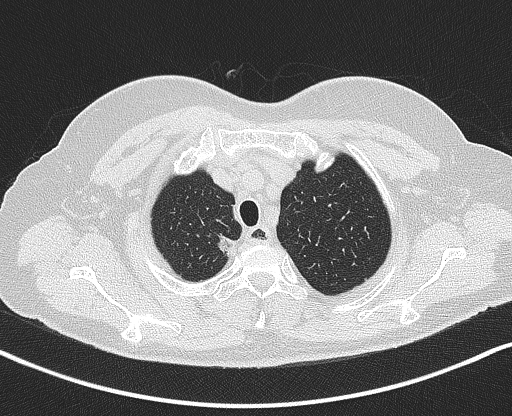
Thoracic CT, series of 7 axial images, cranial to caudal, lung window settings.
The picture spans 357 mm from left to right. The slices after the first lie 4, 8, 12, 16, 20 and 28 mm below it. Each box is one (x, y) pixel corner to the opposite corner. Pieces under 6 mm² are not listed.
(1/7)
Lesion within the upper right lung, about 1.6 x 1.5 cm in this plane.
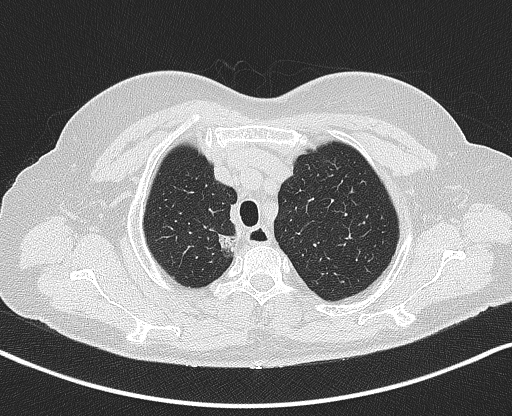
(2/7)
It measures about 1.9 x 1.8 cm on this slice.
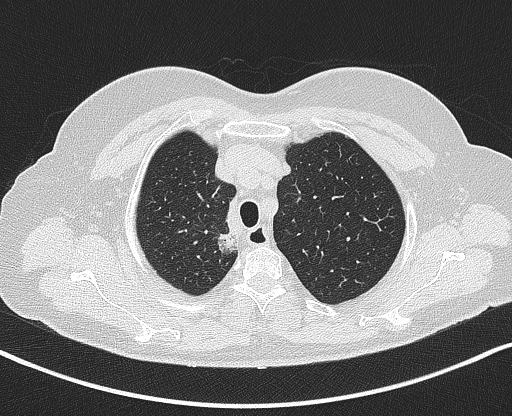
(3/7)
At this level it is about 2.6 x 1.9 cm.
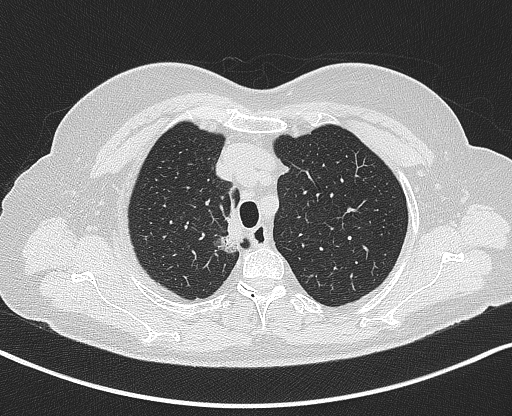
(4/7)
The solid mass measures about 31 x 23 mm here.
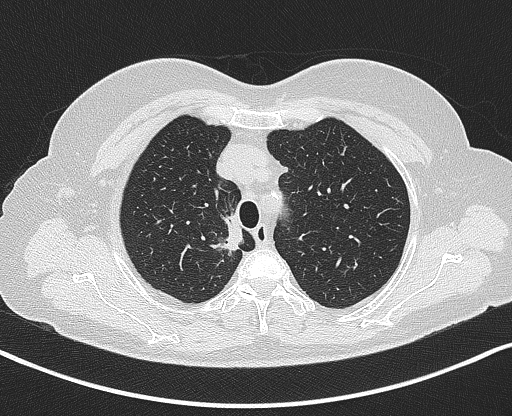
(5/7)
Two separate areas of tumor are outlined on this slice. The tumor lies in the upper right lung. Part 1 measures about 26 by 19 mm. Part 2 measures about 5 by 4 mm. Part 1. Its bounding box is (216, 220) to (243, 252). Part 2. Its bounding box is (231, 253) to (236, 256).
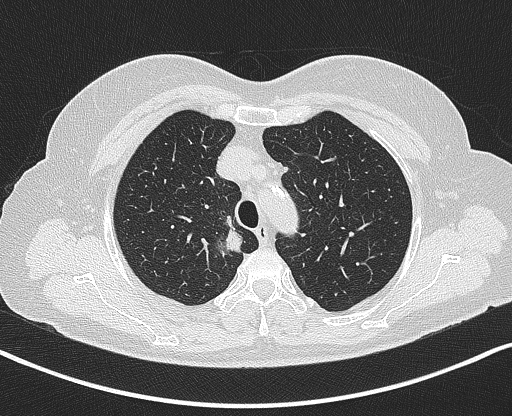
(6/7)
Two separate areas of tumor are outlined on this slice. The tumor lies in the upper right lung. Part 1 measures about 21 by 19 mm. Part 2 measures about 4 by 4 mm. Part 1. It lies within (217, 231) to (241, 258). Part 2. It lies within (232, 225) to (235, 228).
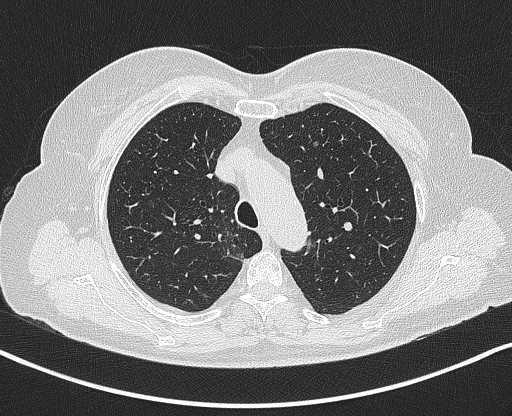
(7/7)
There is a lesion within the upper right lung, measuring about 6 by 5 mm on this slice. The tumor is larger on the slices above. Position: (231, 242) to (238, 248).
Summary: Solid mass measuring 31 by 23 mm on its widest slice and 36 mm from top to bottom, volume about 6.8 mL. Concerning for primary lung cancer.